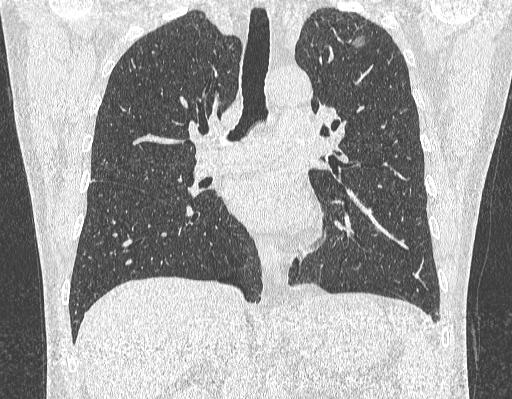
Thoracic CT, coronal reconstruction, lung window.
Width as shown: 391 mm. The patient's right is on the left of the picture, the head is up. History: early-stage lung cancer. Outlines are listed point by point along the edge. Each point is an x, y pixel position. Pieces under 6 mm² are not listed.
On this image: There is a nodule within the upper left lung, with aerated lung around it, measuring about 1.4 x 1.3 cm on this plane. Its edge follows (355, 35) (364, 35) (366, 40) (368, 41) (368, 46) (364, 46) (361, 50) (359, 49) (357, 50) (353, 45).
Conclusion: This is the known early-stage lung cancer.